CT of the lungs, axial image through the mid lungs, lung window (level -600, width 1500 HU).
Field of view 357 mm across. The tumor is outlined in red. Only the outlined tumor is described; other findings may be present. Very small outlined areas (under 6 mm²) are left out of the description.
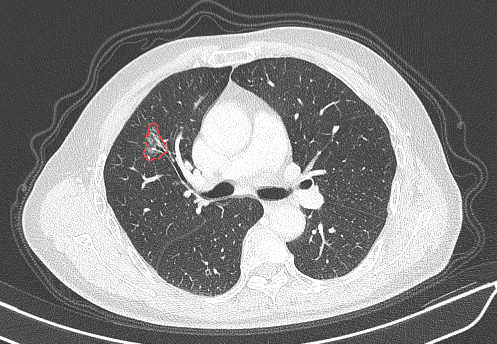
Lesion in the mid right lung, surrounded by aerated lung, about 26 x 16 mm in this plane. Suspicious for primary lung cancer.